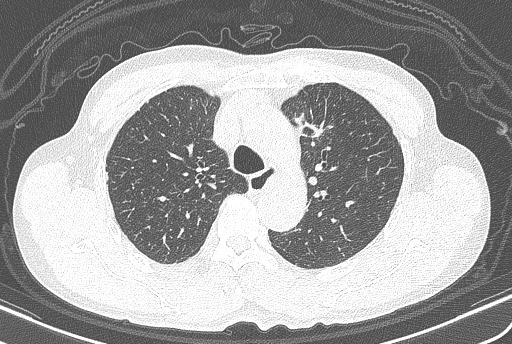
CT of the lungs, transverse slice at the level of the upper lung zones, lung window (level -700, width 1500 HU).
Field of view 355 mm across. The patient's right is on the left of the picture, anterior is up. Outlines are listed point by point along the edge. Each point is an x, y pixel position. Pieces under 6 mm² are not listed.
- Findings: Nodule in the upper left lung, toward the front, about 16 x 8 mm in this plane. The tumor is larger on the slices above.
- Position: (308, 121) (313, 121) (315, 125) (319, 127) (324, 126) (326, 130) (324, 132) (315, 132) (311, 126) (308, 127) (305, 124).